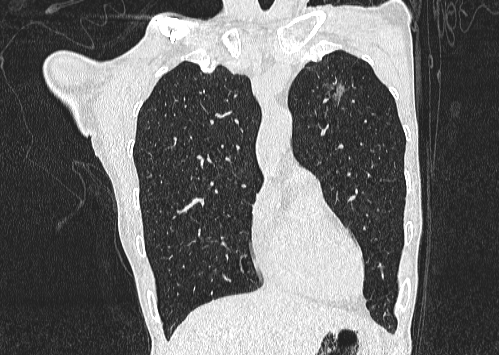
CT of the chest, coronal reformatted image, lung window settings.
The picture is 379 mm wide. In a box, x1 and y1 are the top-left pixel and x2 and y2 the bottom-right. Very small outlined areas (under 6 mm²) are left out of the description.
A nodule is seen in the upper left lung, surrounded by aerated lung; it measures about 18 x 16 mm here. Location on the image: x1=325 y1=82 x2=347 y2=102. Concerning for primary lung cancer.